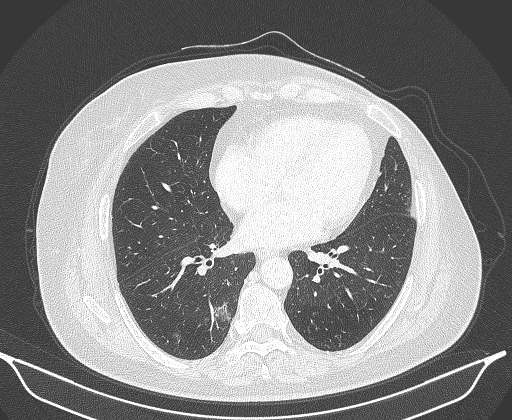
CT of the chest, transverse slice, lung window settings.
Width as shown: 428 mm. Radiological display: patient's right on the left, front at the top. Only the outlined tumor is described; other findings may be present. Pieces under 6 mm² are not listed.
There is a nodule within the right lung, toward the back, measuring about 21 x 20 mm on this slice. Primary lung cancer should be considered.